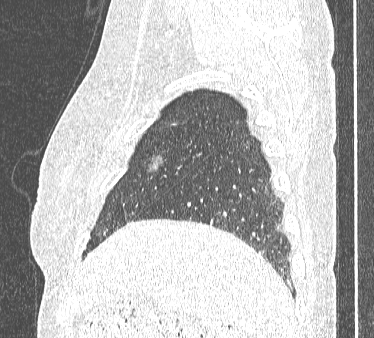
Chest CT, sagittal reformatted image through the right lung, lung window (level -700, width 1500 HU).
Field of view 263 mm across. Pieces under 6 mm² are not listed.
- Findings: A nodule is seen within the right lung, with aerated lung around it; it measures about 1.6 x 1.0 cm here.
- Impression: Primary lung cancer should be considered.